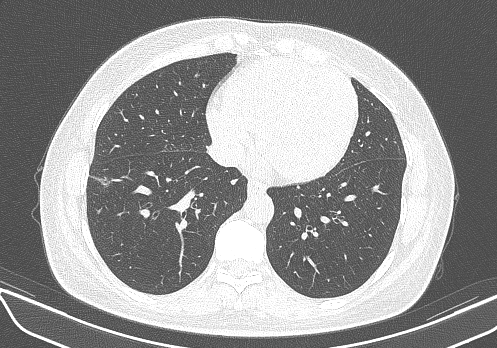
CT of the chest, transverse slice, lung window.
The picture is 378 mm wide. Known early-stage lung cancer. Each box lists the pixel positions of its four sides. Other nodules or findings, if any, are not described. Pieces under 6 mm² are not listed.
FINDINGS: There is a nodule within the lower right lung, with aerated lung around it, measuring about 11 by 9 mm on this slice. Location on the image: left=99, top=176, right=111, bottom=187.
Impression: This is the known early-stage lung cancer.